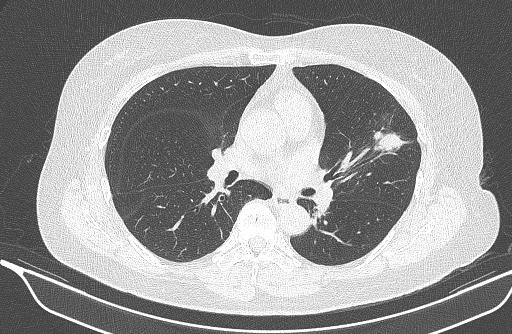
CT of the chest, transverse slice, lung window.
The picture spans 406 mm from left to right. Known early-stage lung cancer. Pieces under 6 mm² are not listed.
On this image: A solid lesion is seen within the mid left lung, with aerated lung around it; it measures about 28 x 21 mm here.
Conclusion: This is the known early-stage lung cancer.